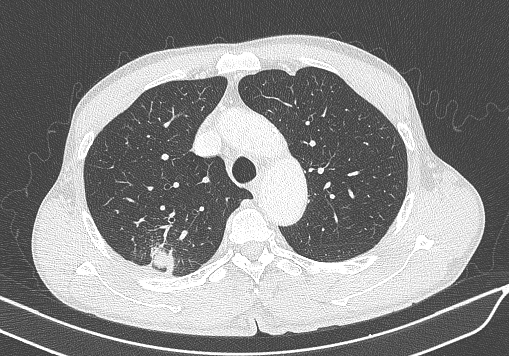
CT of the lungs, series of 5 axial images, cranial to caudal, lung window settings.
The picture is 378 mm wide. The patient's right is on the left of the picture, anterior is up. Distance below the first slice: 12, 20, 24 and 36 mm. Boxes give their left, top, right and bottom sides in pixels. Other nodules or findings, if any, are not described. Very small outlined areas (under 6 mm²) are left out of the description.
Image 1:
A lesion is seen within the upper right lung, toward the back; it measures about 27 x 19 mm here. This slice lies near the upper end of the tumor.
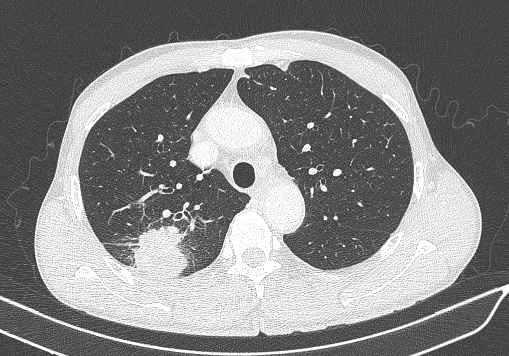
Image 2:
There is a solid mass within the right lung, toward the back, measuring about 4.7 x 4.4 cm on this slice.
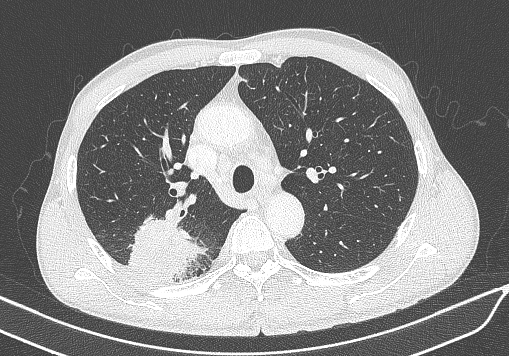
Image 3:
It measures about 5.2 x 4.8 cm on this slice.
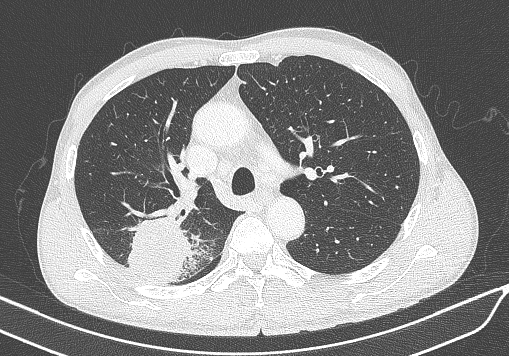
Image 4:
At this level it is about 5.5 x 5.3 cm.
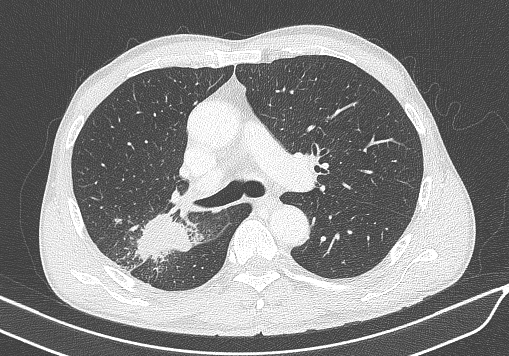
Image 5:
Two separate areas of tumor are outlined on this slice. The tumor lies within the mid right lung, posteriorly. Part 1 measures about 5.0 x 4.1 cm. Part 2 measures about 9 x 4 mm. Part 1. Location on the image: left=135, top=211, right=199, bottom=269. Part 2. It lies within left=174, top=255, right=185, bottom=261.
Conclusion: The solid mass measures 55 by 53 mm at its widest and spans 54 mm craniocaudally. Concerning for primary lung cancer.